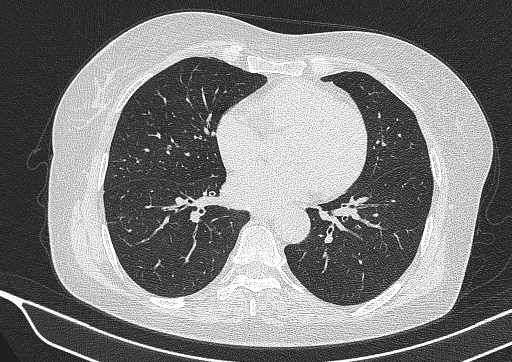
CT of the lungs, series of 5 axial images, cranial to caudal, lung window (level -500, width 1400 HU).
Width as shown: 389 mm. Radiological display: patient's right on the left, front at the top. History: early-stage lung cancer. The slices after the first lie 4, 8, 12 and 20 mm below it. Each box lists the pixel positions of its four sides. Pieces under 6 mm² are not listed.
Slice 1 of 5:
Nodule in the right lung, surrounded by aerated lung, about 7 by 6 mm in this plane. This slice lies near the upper end of the tumor. Its bounding box is left=117, top=213, right=123, bottom=221.
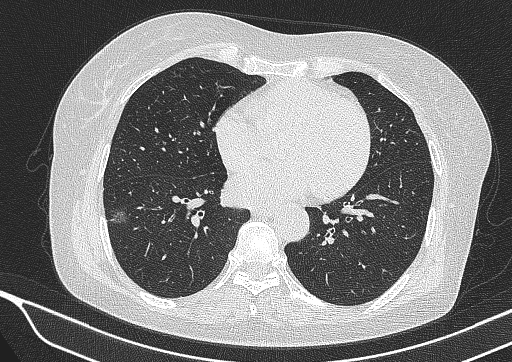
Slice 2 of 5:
The nodule measures about 1.8 x 1.7 cm here.
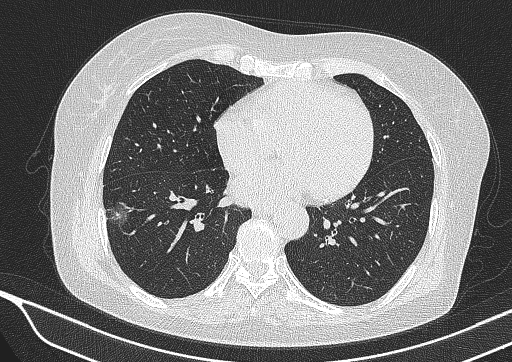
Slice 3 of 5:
A nodule is seen in the lower right lung; it measures about 22 by 18 mm here.
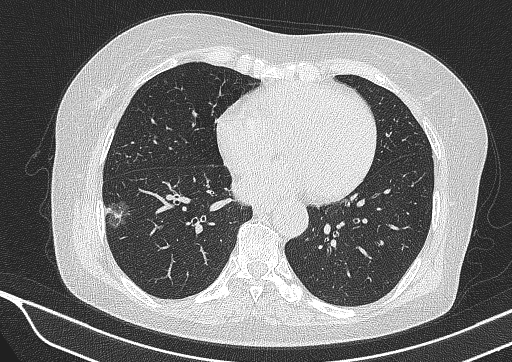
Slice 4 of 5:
It measures about 22 by 20 mm on this slice.
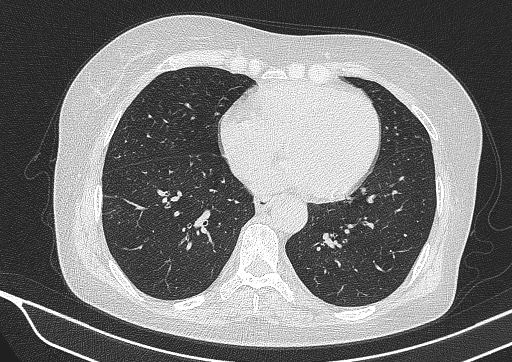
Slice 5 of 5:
A nodule is seen in the lower right lung, surrounded by aerated lung; it measures about 15 x 12 mm here. This slice lies near the lower end of the tumor. Position: left=108, top=207, right=126, bottom=219.
IMPRESSION: Nodule measuring 2.2 x 2.0 cm on its widest slice and 24 mm from top to bottom, volume about 4 mL. This is the known early-stage lung cancer.